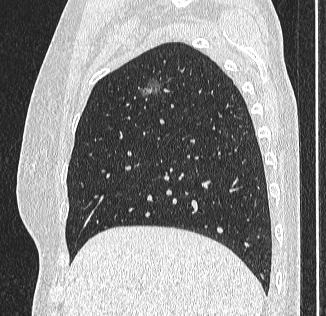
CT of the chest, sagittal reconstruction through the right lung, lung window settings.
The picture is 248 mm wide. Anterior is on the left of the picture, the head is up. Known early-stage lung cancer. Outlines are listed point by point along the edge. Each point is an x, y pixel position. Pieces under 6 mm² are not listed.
On this image: Nodule within the right lung, with aerated lung around it, about 19 x 16 mm in this plane. Its edge follows 151,78 156,78 159,80 161,84 161,95 160,96 141,96 140,88 142,84 145,82 148,83.
Conclusion: This is the known early-stage lung cancer.